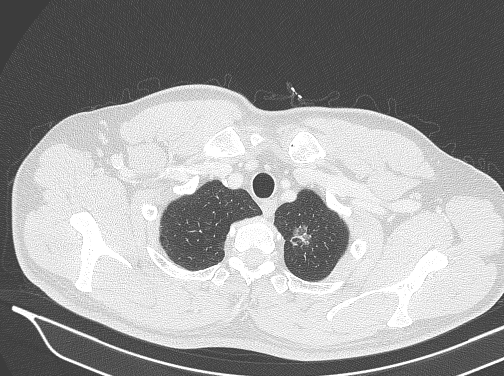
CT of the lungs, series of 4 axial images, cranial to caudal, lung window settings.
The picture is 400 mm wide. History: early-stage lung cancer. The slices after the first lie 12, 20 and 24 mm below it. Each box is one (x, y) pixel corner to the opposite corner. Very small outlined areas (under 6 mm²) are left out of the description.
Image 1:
There is a lesion within the upper left lung, measuring about 2.1 x 1.8 cm on this slice. Position: (287, 225) to (312, 247).
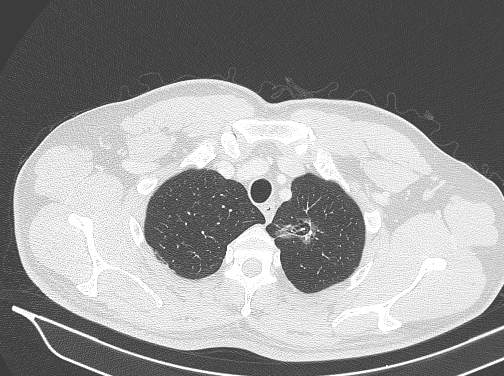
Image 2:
The mass measures about 33 x 23 mm here. Position: (277, 218) to (316, 244).
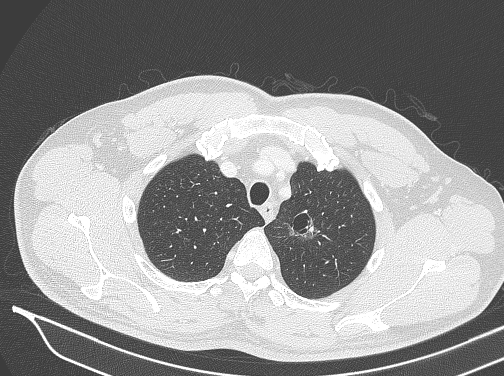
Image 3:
At this level it is about 2.7 x 2.6 cm. It lies within (286, 210) to (318, 241).
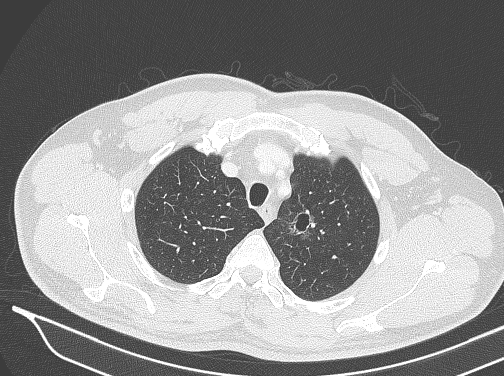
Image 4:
The lesion measures about 27 x 23 mm here. Location on the image: (287, 209) to (314, 241).
Conclusion: The mass measures 33 x 23 mm at its widest and spans 40 mm craniocaudally. This is the known early-stage lung cancer.